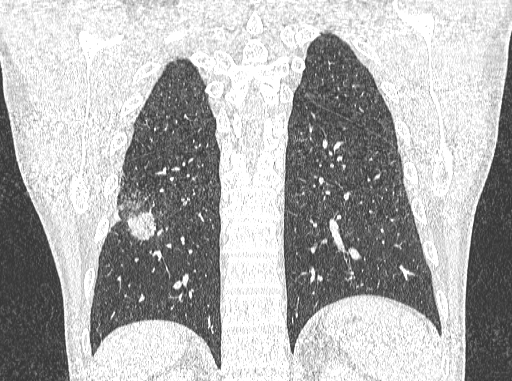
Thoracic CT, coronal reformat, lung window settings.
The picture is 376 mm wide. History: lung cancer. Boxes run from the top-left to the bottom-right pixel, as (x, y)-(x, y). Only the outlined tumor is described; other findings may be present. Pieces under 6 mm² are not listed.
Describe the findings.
Lesion in the lower right lung, surrounded by aerated lung, about 28 x 22 mm in this plane. This plane passes near the tumor's edge.
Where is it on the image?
Location on the image: (121, 210)-(155, 237).